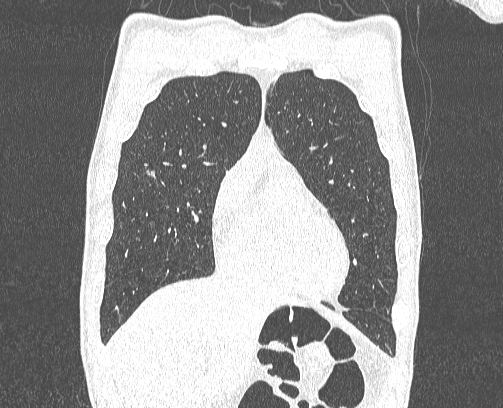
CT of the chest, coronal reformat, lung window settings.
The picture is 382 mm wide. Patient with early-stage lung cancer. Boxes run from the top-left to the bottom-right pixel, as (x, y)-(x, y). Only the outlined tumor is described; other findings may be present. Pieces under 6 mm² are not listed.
Description: This plane shows a nodule within the mid right lung, with aerated lung around it, about 13 x 7 mm. Position: (146, 167)-(158, 179).
IMPRESSION: In keeping with the known early-stage lung cancer.